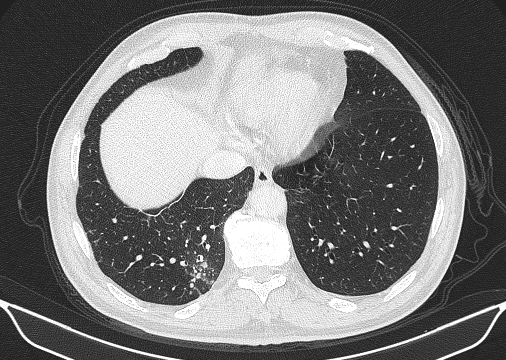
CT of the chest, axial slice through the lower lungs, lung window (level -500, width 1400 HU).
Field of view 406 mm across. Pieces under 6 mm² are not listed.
On this image: Lesion in the lower right lung, surrounded by aerated lung, toward the back, about 19 x 16 mm in this plane. The tumor is larger on the slices above.